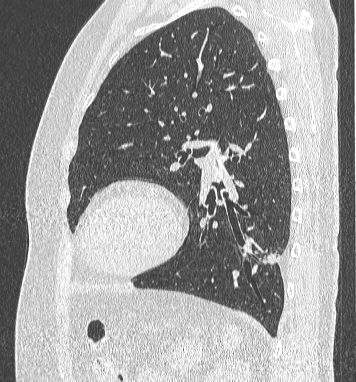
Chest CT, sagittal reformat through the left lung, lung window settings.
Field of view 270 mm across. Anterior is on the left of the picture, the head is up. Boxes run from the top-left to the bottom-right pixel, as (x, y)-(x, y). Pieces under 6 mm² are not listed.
- Findings: Nodule within the lower left lung, toward the back, about 1.2 x 1.1 cm in this plane. This plane passes near the tumor's edge.
- Position: It lies within (267, 253)-(278, 264).